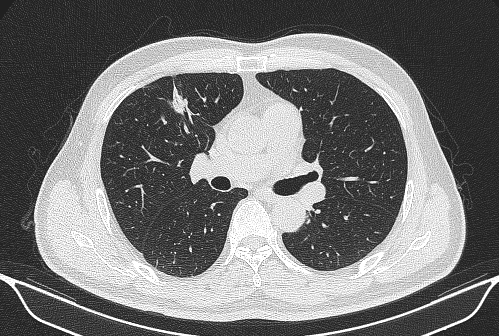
CT of the chest, 5 axial slices from top to bottom, lung window (level -500, width 1400 HU).
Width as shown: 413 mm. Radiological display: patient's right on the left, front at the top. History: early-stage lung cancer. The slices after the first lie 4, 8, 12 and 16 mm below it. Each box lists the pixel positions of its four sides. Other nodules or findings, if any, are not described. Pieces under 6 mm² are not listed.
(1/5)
A nodule is seen within the mid right lung, with aerated lung around it, toward the front; it measures about 2.5 x 1.6 cm here.
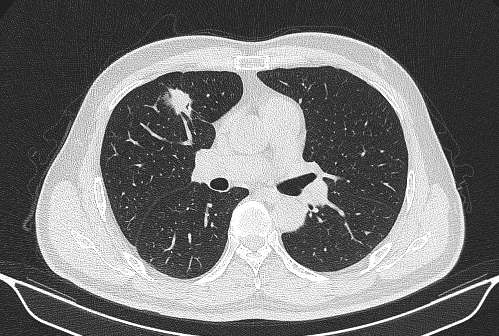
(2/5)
The solid nodule measures about 2.8 x 2.2 cm here.
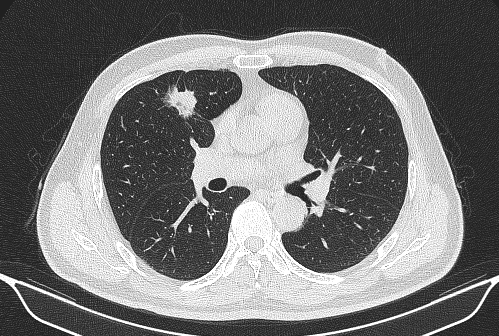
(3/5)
The solid nodule measures about 29 x 26 mm here.
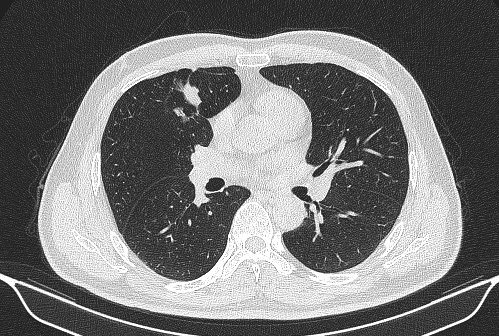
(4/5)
Two separate areas of tumor are outlined on this slice. The tumor lies within the mid right lung, with aerated lung around it, anteriorly. Part 1 measures about 22 by 15 mm. Part 2 measures about 8 by 1 mm. Part 1. It lies within left=181, top=84, right=201, bottom=107. Part 2. Position: left=182, top=107, right=182, bottom=115.
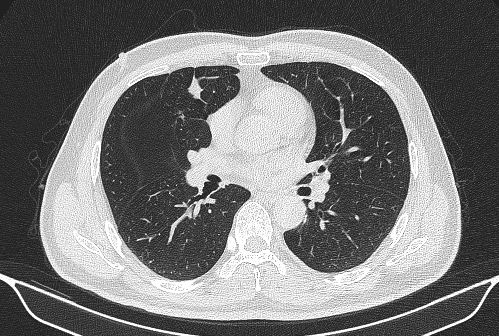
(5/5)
This slice shows a nodule in the mid right lung, surrounded by aerated lung, toward the front, about 1.8 x 1.1 cm. This slice lies near the lower end of the tumor.
IMPRESSION: Solid nodule measuring 29 by 26 mm on its widest slice and 24 mm from top to bottom, volume about 5.5 mL. In keeping with the known early-stage lung cancer.